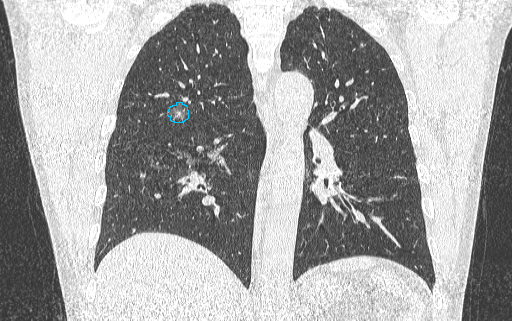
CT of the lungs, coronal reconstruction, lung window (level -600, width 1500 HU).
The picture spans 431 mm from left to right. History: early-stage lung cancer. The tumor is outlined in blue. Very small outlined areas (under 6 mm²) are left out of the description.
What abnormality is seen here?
This plane shows a nodule within the mid right lung, with aerated lung around it, about 17 x 17 mm. In keeping with the known early-stage lung cancer.